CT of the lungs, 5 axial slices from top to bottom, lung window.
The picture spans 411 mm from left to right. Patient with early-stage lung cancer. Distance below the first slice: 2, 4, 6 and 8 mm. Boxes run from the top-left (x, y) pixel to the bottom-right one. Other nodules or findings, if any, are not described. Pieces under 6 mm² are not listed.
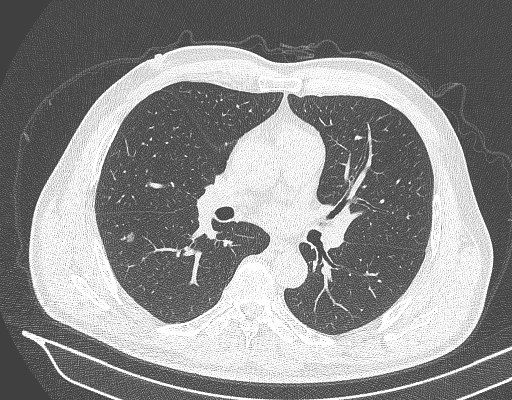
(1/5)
This slice shows a nodule in the mid right lung, surrounded by aerated lung, about 11 x 8 mm. Position: (123, 232) to (135, 242).
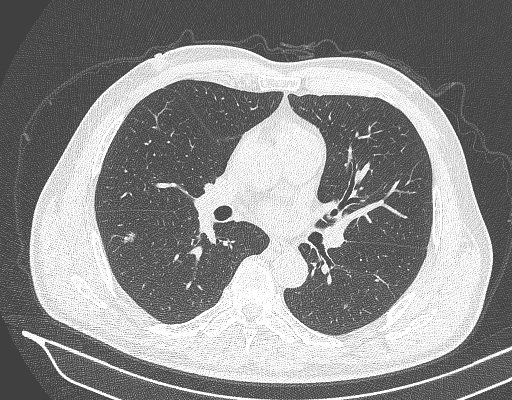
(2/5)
It measures about 12 x 9 mm on this slice. Its bounding box is (124, 232) to (134, 242).
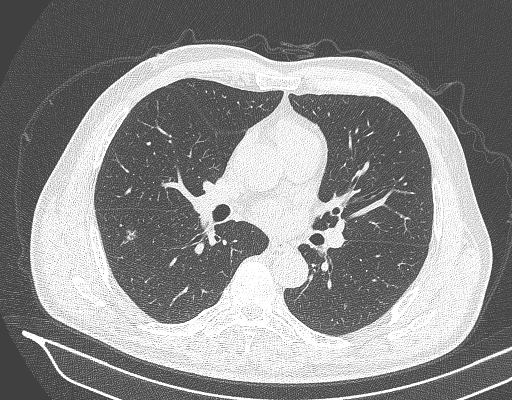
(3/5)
The nodule measures about 1.3 x 1.0 cm here. Location on the image: (123, 230) to (136, 243).
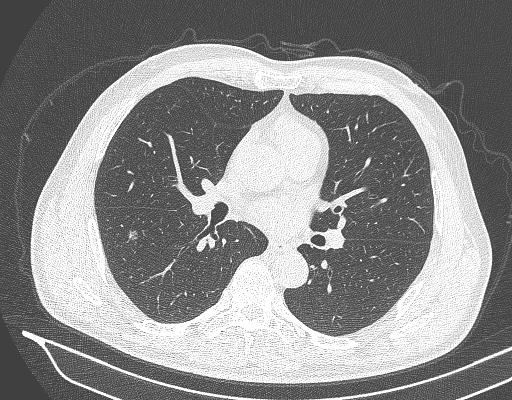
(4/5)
The nodule measures about 14 by 9 mm here. Its bounding box is (124, 231) to (137, 242).
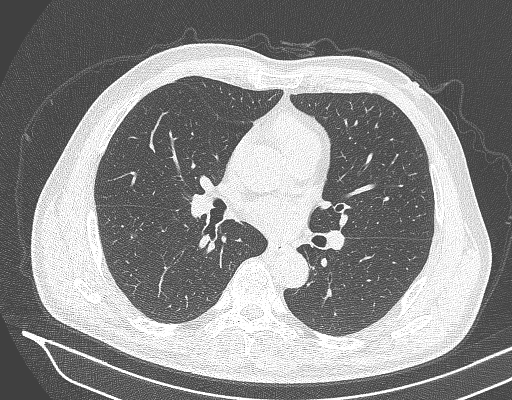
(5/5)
The nodule measures about 9 x 6 mm here. This slice lies near the lower end of the tumor. It lies within (128, 233) to (135, 240).
Conclusion: The nodule measures 1.3 x 1.0 cm at its widest and spans 11 mm craniocaudally. This is the known early-stage lung cancer.